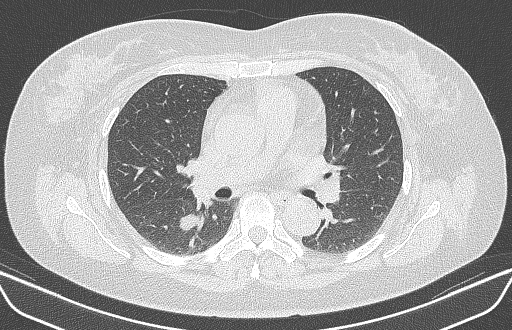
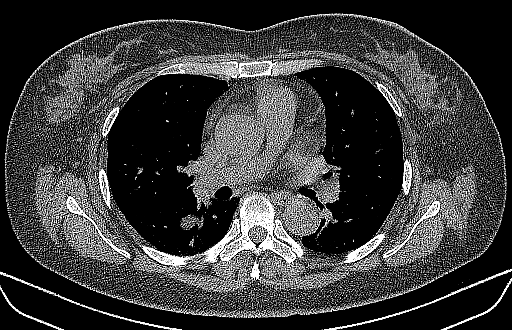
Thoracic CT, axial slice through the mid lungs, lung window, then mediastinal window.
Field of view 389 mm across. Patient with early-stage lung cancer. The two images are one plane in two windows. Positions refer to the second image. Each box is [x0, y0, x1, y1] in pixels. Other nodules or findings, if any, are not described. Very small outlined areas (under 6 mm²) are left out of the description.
A solid nodule is seen in the mid right lung, surrounded by aerated lung, toward the back; it measures about 18 x 12 mm here. Position: [178, 213, 199, 231]. This is the known early-stage lung cancer.